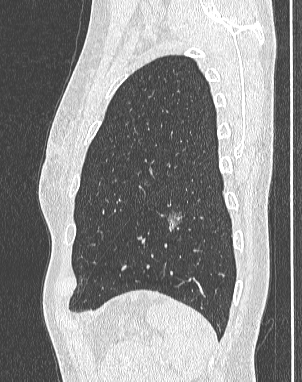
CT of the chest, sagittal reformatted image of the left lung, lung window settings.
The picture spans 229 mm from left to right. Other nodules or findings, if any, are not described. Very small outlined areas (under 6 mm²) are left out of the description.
{"findings": "A nodule is seen in the left lung, surrounded by aerated lung; it measures about 1.7 x 1.4 cm here.", "impression": "Concerning for primary lung cancer."}